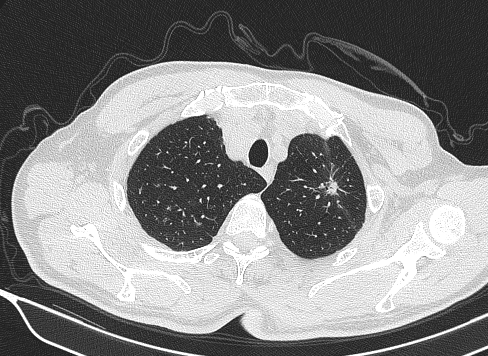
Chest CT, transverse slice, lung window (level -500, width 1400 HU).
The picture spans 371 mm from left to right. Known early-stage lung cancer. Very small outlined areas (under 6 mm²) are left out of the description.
Solid nodule within the upper left lung, with aerated lung around it, about 16 x 12 mm in this plane. In keeping with the known early-stage lung cancer.